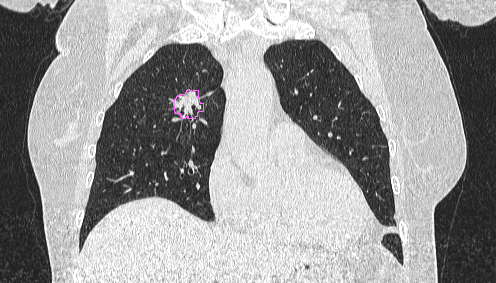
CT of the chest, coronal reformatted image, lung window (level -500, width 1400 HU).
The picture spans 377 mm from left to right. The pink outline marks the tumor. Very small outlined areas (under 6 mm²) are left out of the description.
{"findings": "Solid nodule within the mid right lung, about 23 x 21 mm in this plane.", "impression": "Suspicious for primary lung cancer."}